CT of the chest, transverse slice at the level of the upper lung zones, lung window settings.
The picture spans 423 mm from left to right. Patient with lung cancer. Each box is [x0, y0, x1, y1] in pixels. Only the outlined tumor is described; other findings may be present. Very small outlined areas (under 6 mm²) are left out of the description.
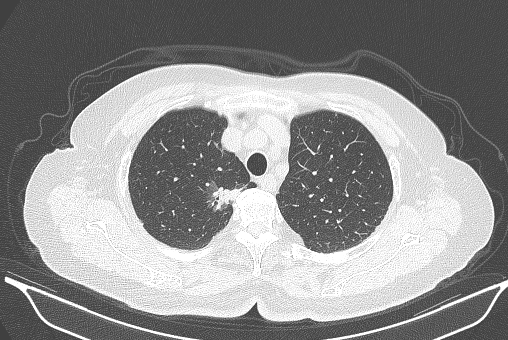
Findings: Mass in the upper right lung, about 32 x 26 mm in this plane. Position: [207, 182, 240, 212].
Impression: This is the known lung cancer.